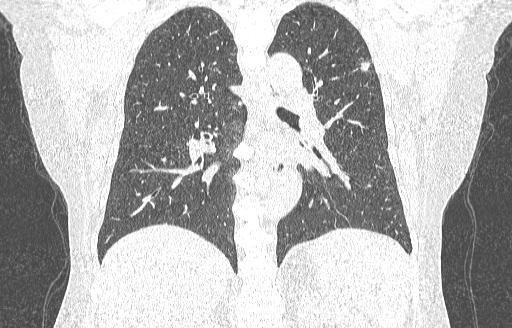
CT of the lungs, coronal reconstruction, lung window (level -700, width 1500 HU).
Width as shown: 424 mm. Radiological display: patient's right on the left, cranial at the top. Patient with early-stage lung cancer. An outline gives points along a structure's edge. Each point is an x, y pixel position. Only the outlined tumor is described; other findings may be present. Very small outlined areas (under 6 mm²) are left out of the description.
FINDINGS: Nodule in the upper left lung, surrounded by aerated lung, about 12 by 9 mm in this plane. Its edge follows 364,60 367,60 370,63 370,65 365,73 360,68 360,65.
Summary: In keeping with the known early-stage lung cancer.